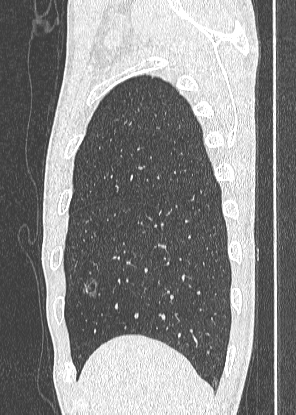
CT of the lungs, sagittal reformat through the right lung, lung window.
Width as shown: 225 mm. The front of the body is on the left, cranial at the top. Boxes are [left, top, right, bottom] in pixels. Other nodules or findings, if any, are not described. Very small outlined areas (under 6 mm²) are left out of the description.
There is a nodule within the lower right lung, with aerated lung around it, anteriorly, measuring about 13 by 13 mm on this plane. It lies within [83, 282, 97, 295]. Suspicious for primary lung cancer.